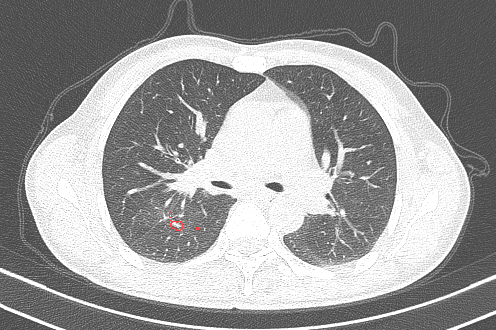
CT of the chest, axial image, lung window settings.
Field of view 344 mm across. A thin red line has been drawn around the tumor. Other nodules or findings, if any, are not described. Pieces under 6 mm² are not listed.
FINDINGS: There is a lesion within the mid right lung, with aerated lung around it, posteriorly, measuring about 8 x 6 mm on this slice. This slice lies near the lower end of the tumor.